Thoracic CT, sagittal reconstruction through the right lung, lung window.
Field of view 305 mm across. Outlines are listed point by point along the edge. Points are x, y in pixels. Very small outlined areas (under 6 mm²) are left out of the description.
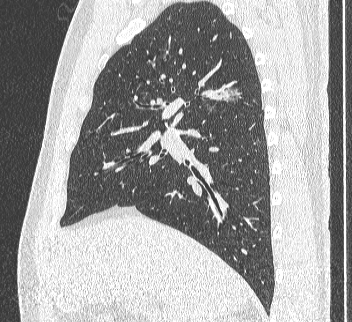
There is a nodule within the right lung, with aerated lung around it, toward the back, measuring about 26 x 17 mm on this plane. Its outline runs through 224,87 238,87 240,89 238,93 240,97 238,97 237,100 234,101 233,103 232,102 231,103 226,102 225,104 220,104 217,102 214,102 213,97 216,92 220,91. Primary lung cancer should be considered.